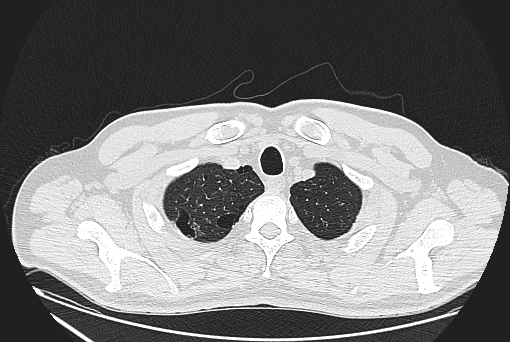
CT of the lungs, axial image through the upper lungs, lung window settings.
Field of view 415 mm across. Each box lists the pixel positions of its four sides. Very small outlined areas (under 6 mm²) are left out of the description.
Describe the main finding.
This slice shows a nodule within the upper right lung, with aerated lung around it, about 8 by 7 mm. This slice lies near the upper end of the tumor.
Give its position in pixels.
Its bounding box is left=219, top=189, right=226, bottom=196.